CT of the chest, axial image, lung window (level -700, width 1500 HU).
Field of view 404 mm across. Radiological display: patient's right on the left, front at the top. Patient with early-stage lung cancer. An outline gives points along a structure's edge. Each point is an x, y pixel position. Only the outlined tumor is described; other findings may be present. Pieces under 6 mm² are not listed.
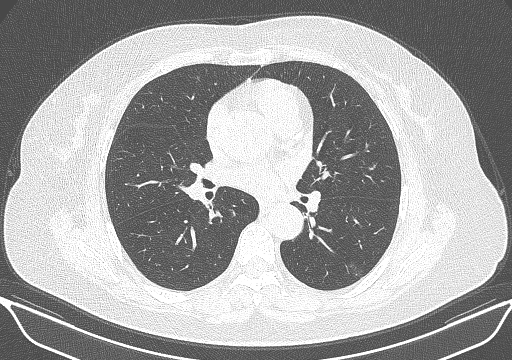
On this image: Two separate areas of tumor are outlined on this slice. The tumor lies within the mid left lung, with aerated lung around it, toward the back. Part 1 measures about 11 x 8 mm. Part 2 measures about 4 x 3 mm. This slice lies near the upper end of the tumor. Part 1. Outline: (354, 267) (357, 267) (356, 270) (358, 273) (360, 270) (360, 272) (356, 275) (351, 274) (350, 272) (347, 271) (347, 269) (353, 269). Part 2. Its edge follows (349, 265) (352, 265) (352, 267) (349, 267).